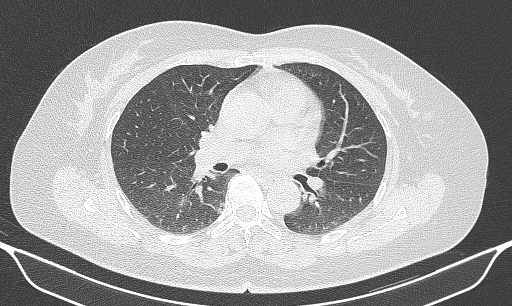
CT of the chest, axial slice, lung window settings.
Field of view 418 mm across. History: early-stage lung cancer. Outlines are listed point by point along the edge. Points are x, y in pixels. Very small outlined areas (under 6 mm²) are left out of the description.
{"findings": "There is a nodule within the mid right lung, toward the back, measuring about 1.7 x 1.0 cm on this slice.", "position": "Its edge follows 221,194 223,194 225,197 223,200 224,203 223,210 222,212 219,213 217,212 216,210 217,207 213,201 215,199 217,199.", "impression": "This is the known early-stage lung cancer."}